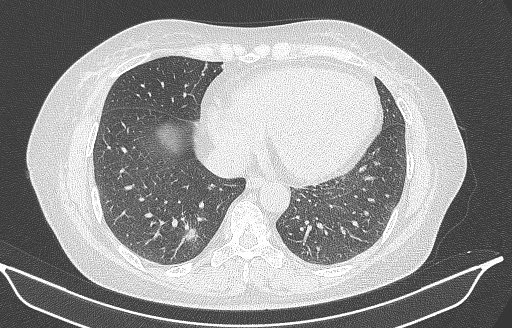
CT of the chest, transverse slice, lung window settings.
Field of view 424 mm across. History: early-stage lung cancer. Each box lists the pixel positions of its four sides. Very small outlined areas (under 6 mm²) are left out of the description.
- Findings: A nodule is seen in the lower right lung, surrounded by aerated lung, toward the back; it measures about 1.3 x 1.2 cm here.
- Position: left=183, top=229, right=198, bottom=242.
- Impression: This is the known early-stage lung cancer.